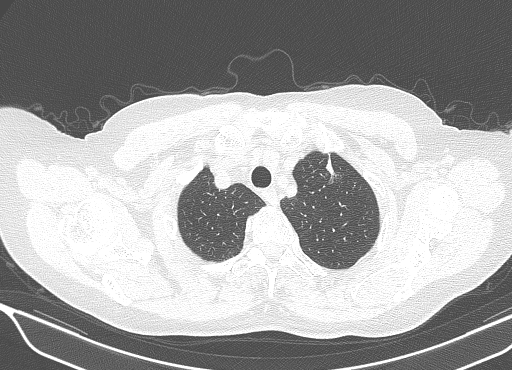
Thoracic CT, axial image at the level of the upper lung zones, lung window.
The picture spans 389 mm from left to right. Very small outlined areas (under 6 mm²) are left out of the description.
Description: There is a nodule in the upper left lung, surrounded by aerated lung, anteriorly, measuring about 1.8 x 1.5 cm on this slice.
Summary: Suspicious for primary lung cancer.